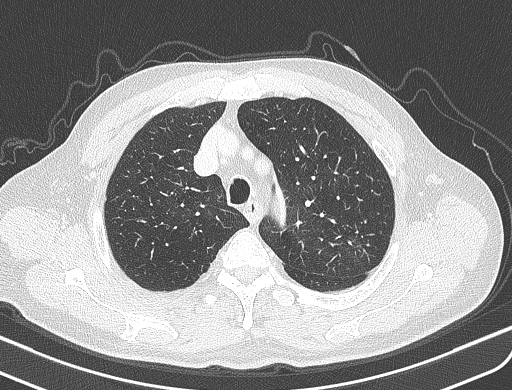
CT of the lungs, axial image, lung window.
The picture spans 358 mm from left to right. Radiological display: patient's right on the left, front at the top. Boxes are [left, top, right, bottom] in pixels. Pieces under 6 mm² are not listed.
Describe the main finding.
There is a lesion within the upper left lung, with aerated lung around it, toward the back, measuring about 22 by 17 mm on this slice. Primary lung cancer should be considered.
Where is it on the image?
Location on the image: [339, 223, 368, 249].